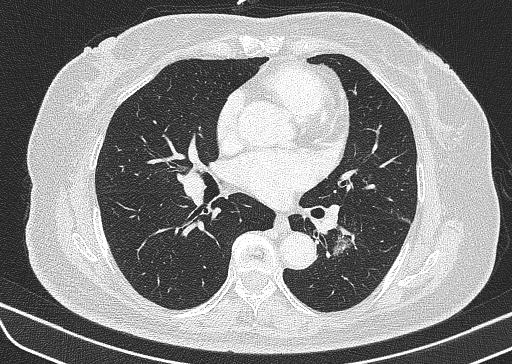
Chest CT, transverse slice at the level of the middle lung zones, lung window.
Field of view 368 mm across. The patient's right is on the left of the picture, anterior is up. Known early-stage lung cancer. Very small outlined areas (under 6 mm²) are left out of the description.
Description: A nodule is seen within the mid left lung, with aerated lung around it, posteriorly; it measures about 22 by 16 mm here.
Summary: This is the known early-stage lung cancer.